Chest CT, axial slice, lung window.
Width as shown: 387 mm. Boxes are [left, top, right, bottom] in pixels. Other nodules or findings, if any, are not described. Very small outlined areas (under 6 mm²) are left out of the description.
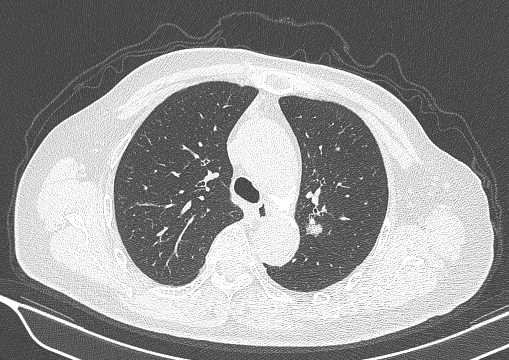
{"findings": "This slice shows a nodule in the left lung, surrounded by aerated lung, about 1.4 x 1.4 cm.", "position": "It lies within [306, 220, 323, 236].", "impression": "Concerning for primary lung cancer."}